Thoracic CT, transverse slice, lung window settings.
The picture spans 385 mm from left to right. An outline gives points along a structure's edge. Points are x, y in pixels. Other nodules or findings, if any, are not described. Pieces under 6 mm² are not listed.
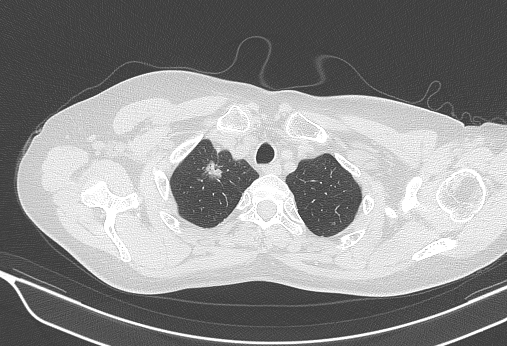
{"findings": "A nodule is seen in the upper right lung, surrounded by aerated lung; it measures about 15 by 13 mm here.", "position": "212,160 215,161 223,169 220,177 218,178 211,177 206,170 206,166.", "impression": "Primary lung cancer should be considered."}